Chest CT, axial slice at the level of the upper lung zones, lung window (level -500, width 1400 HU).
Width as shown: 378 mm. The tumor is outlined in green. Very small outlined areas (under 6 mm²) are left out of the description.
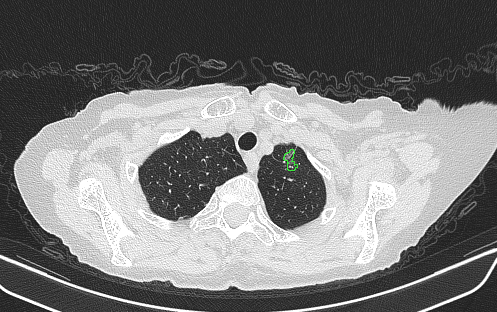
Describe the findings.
There is a nodule within the upper left lung, with aerated lung around it, measuring about 1.5 x 1.1 cm on this slice. Suspicious for primary lung cancer.